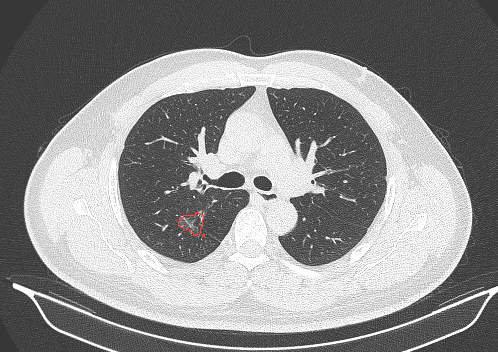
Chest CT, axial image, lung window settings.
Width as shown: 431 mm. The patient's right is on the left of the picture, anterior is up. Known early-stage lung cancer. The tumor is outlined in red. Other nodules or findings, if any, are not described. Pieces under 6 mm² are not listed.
This slice shows a nodule in the right lung, surrounded by aerated lung, posteriorly, about 22 by 19 mm. This is the known early-stage lung cancer.